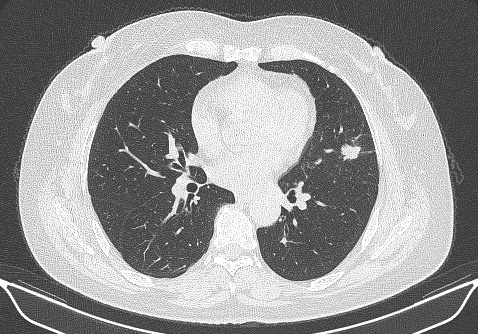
CT of the chest, axial slice through the mid lungs, lung window (level -600, width 1500 HU).
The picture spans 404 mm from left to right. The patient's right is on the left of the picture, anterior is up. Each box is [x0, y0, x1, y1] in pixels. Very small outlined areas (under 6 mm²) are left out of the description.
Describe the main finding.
This slice shows a solid nodule in the mid left lung, surrounded by aerated lung, about 18 x 18 mm. Concerning for primary lung cancer.
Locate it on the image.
Its bounding box is [341, 142, 360, 160].